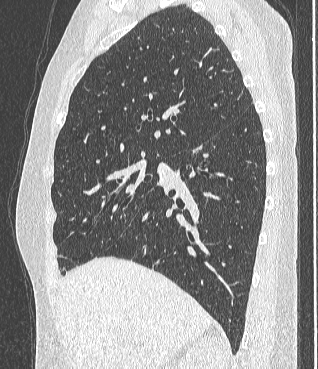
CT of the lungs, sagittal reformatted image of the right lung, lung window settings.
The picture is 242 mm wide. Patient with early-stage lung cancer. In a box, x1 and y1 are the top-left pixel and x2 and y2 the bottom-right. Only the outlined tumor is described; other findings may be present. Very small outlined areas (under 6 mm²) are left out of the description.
Description: There is a nodule in the mid right lung, surrounded by aerated lung, measuring about 11 by 7 mm on this plane. This plane passes near the tumor's edge. It lies within x1=192 y1=143 x2=202 y2=154.